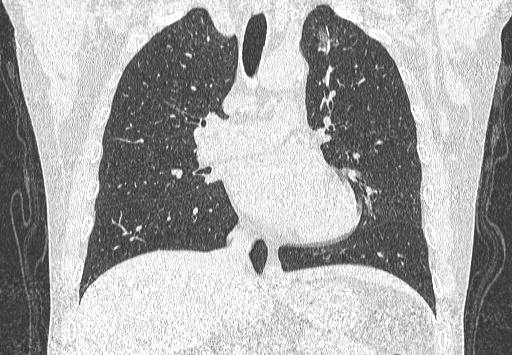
Chest CT, coronal reformatted image, lung window.
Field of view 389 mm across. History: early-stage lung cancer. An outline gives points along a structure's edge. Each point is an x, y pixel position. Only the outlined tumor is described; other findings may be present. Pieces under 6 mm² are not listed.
On this image: This plane shows a nodule within the upper left lung, with aerated lung around it, about 19 by 15 mm. Outline: 319,30 328,30 329,33 333,33 336,38 337,45 329,45 327,49 324,49 322,45 319,45 319,42 317,40 317,34.
Summary: This is the known early-stage lung cancer.